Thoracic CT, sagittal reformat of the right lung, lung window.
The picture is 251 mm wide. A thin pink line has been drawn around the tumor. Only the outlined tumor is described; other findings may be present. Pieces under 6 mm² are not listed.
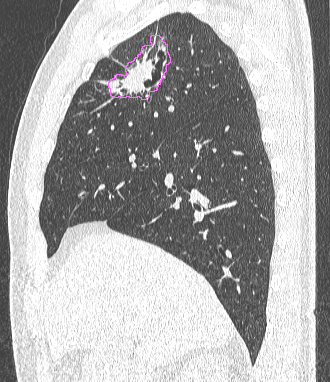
Mass within the upper right lung, with aerated lung around it, about 5.8 x 3.1 cm in this plane. Primary lung cancer should be considered.